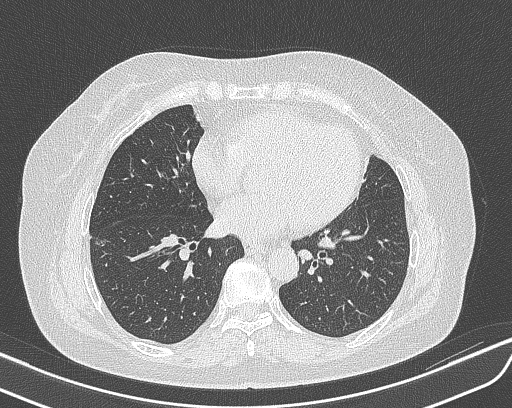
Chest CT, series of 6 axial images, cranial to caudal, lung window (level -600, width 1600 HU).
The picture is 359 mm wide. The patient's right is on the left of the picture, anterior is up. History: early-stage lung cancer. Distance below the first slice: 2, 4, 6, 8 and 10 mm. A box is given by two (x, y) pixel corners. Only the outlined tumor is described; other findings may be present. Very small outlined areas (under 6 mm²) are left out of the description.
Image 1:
This slice shows a nodule within the right lung, with aerated lung around it, about 7 x 5 mm. The tumor is larger on the slices below. Position: (95, 241)-(103, 246).
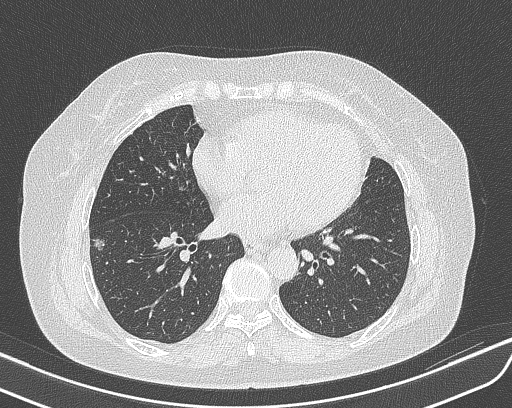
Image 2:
It measures about 11 x 10 mm on this slice. Its bounding box is (93, 238)-(105, 252).
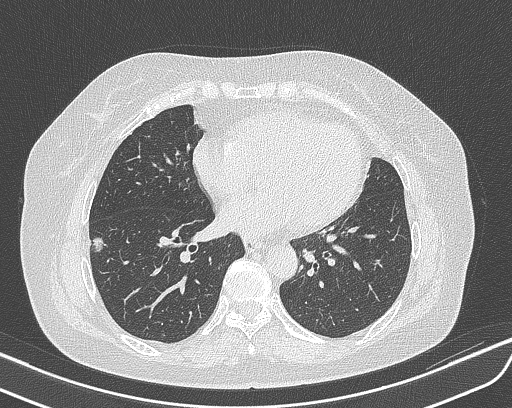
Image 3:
A nodule is seen in the right lung; it measures about 12 x 10 mm here. Location on the image: (92, 237)-(104, 252).
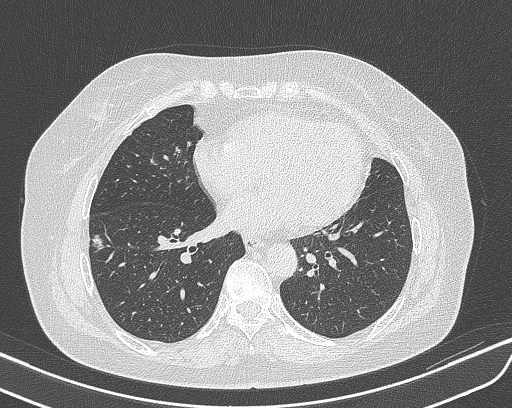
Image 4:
Nodule in the right lung, about 1.2 x 1.0 cm in this plane. Position: (92, 235)-(102, 250).
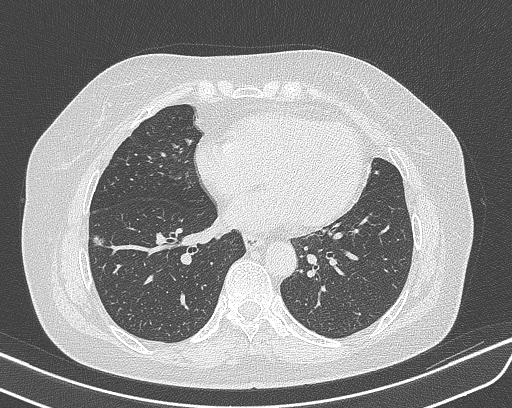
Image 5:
There is a nodule within the right lung, with aerated lung around it, measuring about 10 by 8 mm on this slice. It lies within (93, 235)-(104, 245).
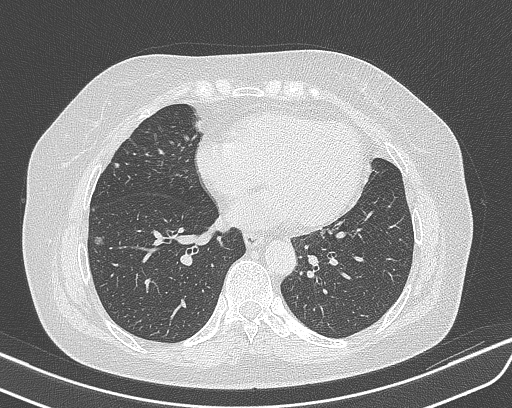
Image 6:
At this level it is about 7 x 6 mm. It lies within (96, 237)-(104, 244).
Summary: The nodule measures 1.2 x 1.0 cm at its widest and spans 14 mm craniocaudally. In keeping with the known early-stage lung cancer.